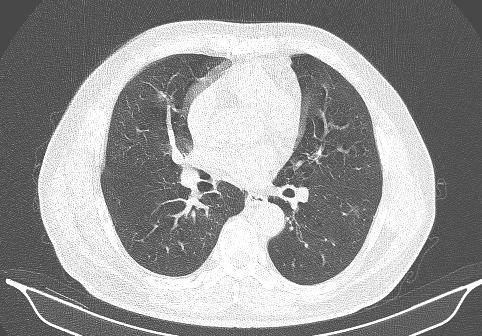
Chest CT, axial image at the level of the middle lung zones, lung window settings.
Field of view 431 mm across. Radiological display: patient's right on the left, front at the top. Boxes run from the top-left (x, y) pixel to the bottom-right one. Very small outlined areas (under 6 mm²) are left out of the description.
Findings: A nodule is seen in the mid left lung, surrounded by aerated lung; it measures about 17 x 13 mm here. Location on the image: (344, 205) to (362, 218).
Summary: Suspicious for primary lung cancer.